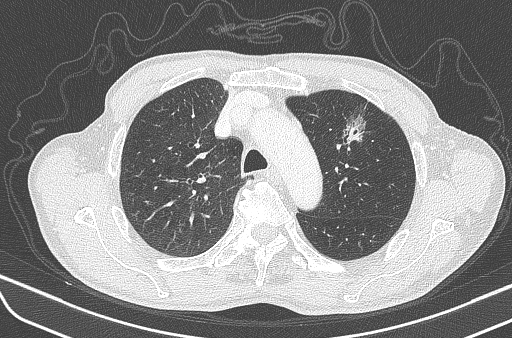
CT of the lungs, axial image, lung window (level -600, width 1600 HU).
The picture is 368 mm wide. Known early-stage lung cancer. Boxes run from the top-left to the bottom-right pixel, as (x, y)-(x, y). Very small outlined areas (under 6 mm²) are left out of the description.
- Findings: There is a nodule in the upper left lung, surrounded by aerated lung, anteriorly, measuring about 25 by 17 mm on this slice.
- Position: It lies within (341, 116)-(367, 145).
- Impression: In keeping with the known early-stage lung cancer.